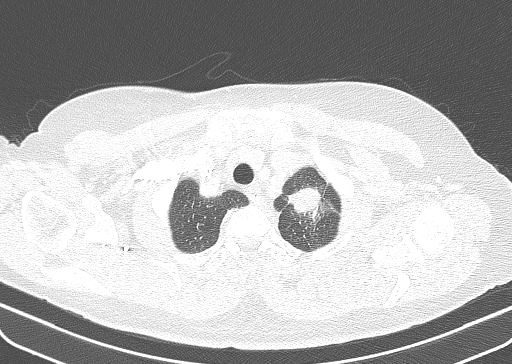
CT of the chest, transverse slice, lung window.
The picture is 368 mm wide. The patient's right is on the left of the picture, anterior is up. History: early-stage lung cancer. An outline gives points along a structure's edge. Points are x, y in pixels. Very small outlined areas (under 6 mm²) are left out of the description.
On this image: Solid mass within the upper left lung, about 3.5 x 2.3 cm in this plane. Its edge follows 310,186 317,190 319,196 325,200 322,199 323,202 332,206 332,214 328,216 313,214 307,216 302,213 296,213 293,210 288,199 289,195 300,188 297,191 298,192.
Impression: This is the known early-stage lung cancer.